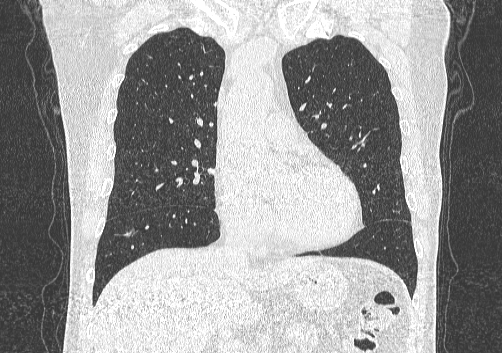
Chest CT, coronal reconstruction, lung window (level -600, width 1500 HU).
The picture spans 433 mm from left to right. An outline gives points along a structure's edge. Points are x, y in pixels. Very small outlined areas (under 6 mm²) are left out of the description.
On this image: There is a pure ground-glass nodule within the lower right lung, with aerated lung around it, measuring about 14 by 11 mm on this plane. Its edge follows 128,227 136,227 137,228 137,231 132,236 132,238 125,238 124,229.
IMPRESSION: Primary lung cancer should be considered.